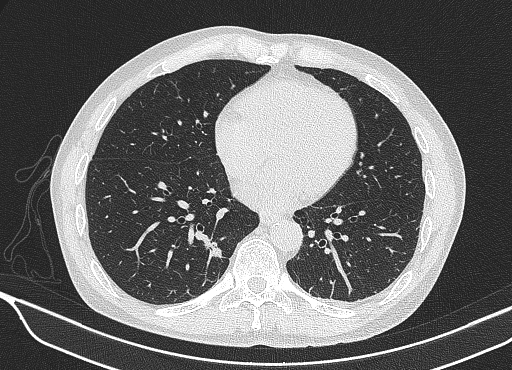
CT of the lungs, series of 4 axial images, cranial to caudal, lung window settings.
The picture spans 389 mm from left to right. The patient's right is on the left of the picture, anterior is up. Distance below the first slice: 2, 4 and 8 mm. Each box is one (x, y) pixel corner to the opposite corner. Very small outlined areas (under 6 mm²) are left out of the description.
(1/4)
There is a solid nodule within the lower right lung, toward the back, measuring about 17 by 11 mm on this slice. It lies within (206, 239) to (221, 257).
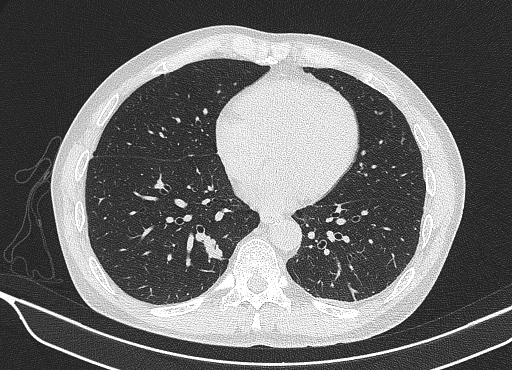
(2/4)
The solid nodule measures about 18 x 12 mm here. Its bounding box is (203, 237) to (221, 257).
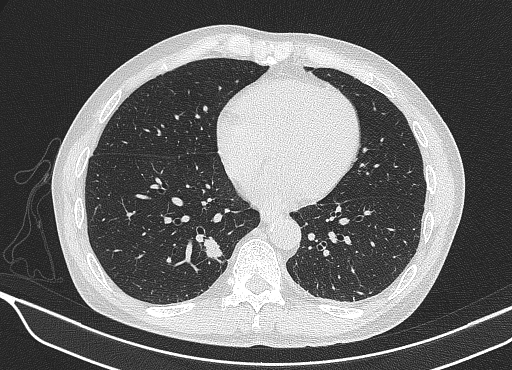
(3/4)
At this level it is about 19 x 12 mm. Position: (203, 237) to (222, 258).
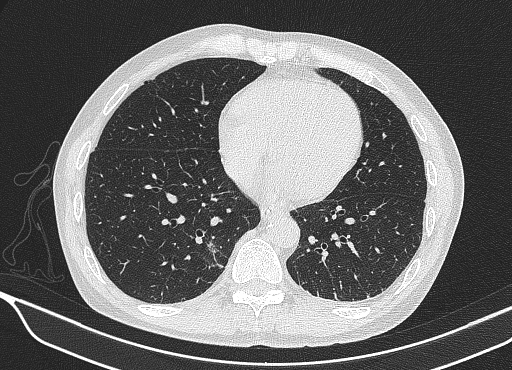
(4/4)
At this level it is about 13 by 7 mm. Its bounding box is (207, 241) to (218, 255).
Summary: The solid nodule measures 1.9 x 1.2 cm at its widest and spans 12 mm craniocaudally. Primary lung cancer should be considered.